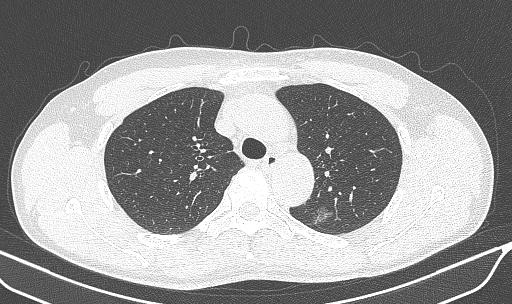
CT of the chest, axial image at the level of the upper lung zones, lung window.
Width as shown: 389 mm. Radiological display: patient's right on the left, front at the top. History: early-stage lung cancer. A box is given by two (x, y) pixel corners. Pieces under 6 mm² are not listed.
There is a ground-glass nodule in the upper left lung, surrounded by aerated lung, toward the back, measuring about 19 x 18 mm on this slice. Position: (310, 206)-(333, 225). This is the known early-stage lung cancer.